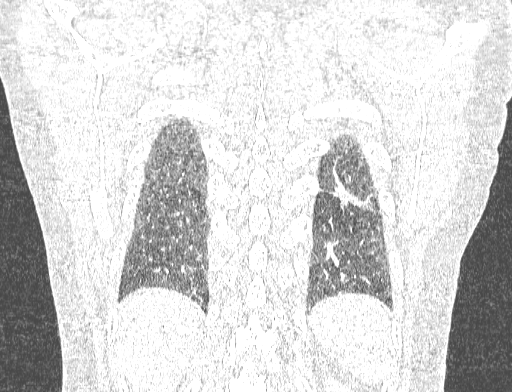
CT of the chest, coronal reconstruction, lung window.
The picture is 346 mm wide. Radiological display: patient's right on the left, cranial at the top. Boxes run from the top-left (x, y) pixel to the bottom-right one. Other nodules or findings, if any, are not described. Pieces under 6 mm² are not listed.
{"findings": "A lesion is seen in the lower left lung; it measures about 14 by 12 mm here. Only the margin of the tumor lies in this plane.", "position": "Its bounding box is (333, 185) to (349, 200)."}